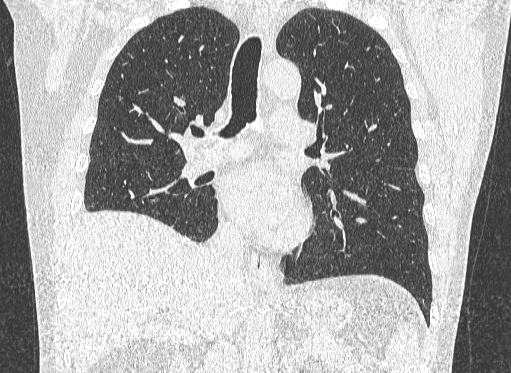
Chest CT, coronal reconstruction, lung window settings.
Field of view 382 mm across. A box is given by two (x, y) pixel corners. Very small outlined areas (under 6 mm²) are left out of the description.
Nodule in the right lung, surrounded by aerated lung, about 20 x 11 mm in this plane. Position: (175, 96)-(187, 119). Suspicious for primary lung cancer.